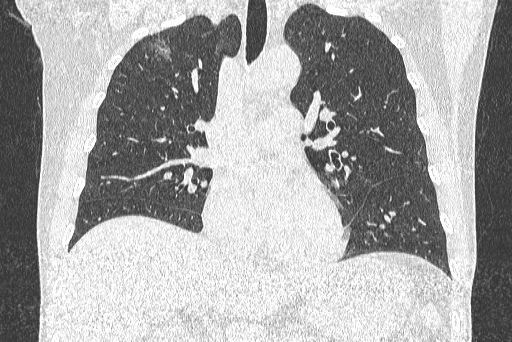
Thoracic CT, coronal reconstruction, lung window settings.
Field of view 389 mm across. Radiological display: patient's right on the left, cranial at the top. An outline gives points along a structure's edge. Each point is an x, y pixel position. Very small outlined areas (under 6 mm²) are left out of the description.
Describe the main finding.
A nodule is seen within the upper right lung, with aerated lung around it; it measures about 2.3 x 1.6 cm here. Suspicious for primary lung cancer.
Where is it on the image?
Its edge follows 154,37 159,37 161,41 169,45 170,57 168,61 165,61 163,58 161,61 158,61 153,56 153,49 146,48 145,43 152,42 154,40.